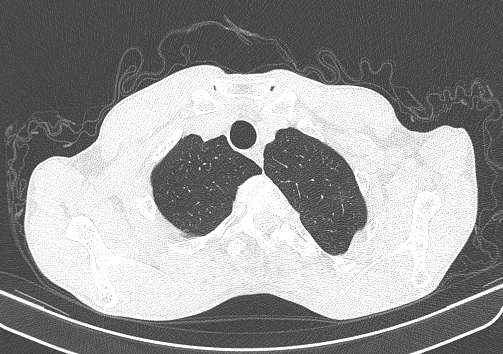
CT of the chest, axial image at the level of the upper lung zones, lung window.
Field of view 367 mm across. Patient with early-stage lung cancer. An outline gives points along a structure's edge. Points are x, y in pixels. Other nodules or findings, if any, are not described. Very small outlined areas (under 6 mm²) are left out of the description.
This slice shows a nodule in the upper left lung, surrounded by aerated lung, about 12 x 8 mm. This slice lies near the lower end of the tumor. Its edge follows 342,192 344,193 343,201 344,206 342,207 340,206 341,201 339,199 338,201 335,201 334,199 335,197 339,196 340,193.